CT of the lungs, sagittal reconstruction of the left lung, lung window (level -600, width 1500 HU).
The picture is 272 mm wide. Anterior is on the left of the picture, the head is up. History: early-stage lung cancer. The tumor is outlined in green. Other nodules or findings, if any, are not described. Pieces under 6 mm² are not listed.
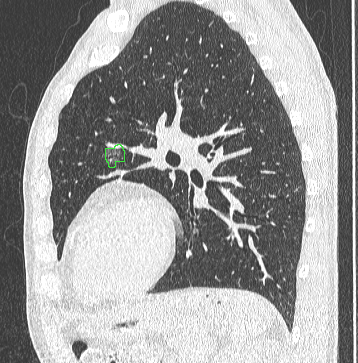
This plane shows a nodule in the mid left lung, surrounded by aerated lung, toward the front, about 18 by 16 mm. In keeping with the known early-stage lung cancer.